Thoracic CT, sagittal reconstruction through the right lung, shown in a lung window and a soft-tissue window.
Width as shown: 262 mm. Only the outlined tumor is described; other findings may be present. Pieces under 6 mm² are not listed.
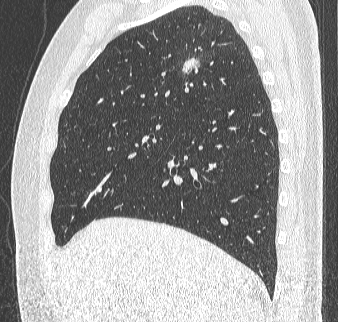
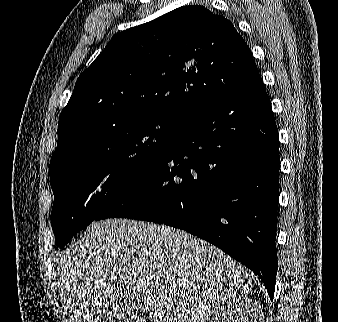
{"findings": "A nodule is seen in the upper right lung, surrounded by aerated lung; it measures about 1.7 x 1.3 cm here. Only the margin of the tumor lies in this plane."}